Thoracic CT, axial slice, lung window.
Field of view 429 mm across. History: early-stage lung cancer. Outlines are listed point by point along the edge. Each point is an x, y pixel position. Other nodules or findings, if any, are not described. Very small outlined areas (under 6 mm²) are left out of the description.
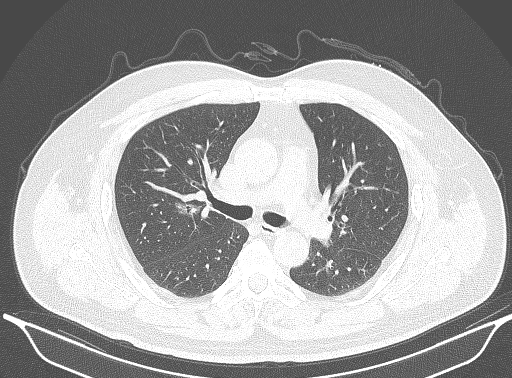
There is a nodule in the right lung, measuring about 23 by 12 mm on this slice. Its edge follows 178,201 181,202 182,204 193,203 196,206 197,205 200,206 201,209 199,213 197,214 195,213 191,216 188,216 183,213 181,214 179,213 178,209 175,205 176,202. In keeping with the known early-stage lung cancer.